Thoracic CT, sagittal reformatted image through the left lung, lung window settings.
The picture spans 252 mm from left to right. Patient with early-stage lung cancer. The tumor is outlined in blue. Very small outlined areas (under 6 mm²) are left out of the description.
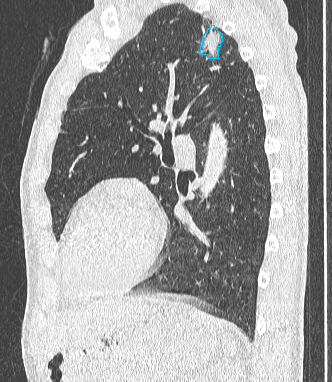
- Findings: This plane shows a solid nodule in the upper left lung, toward the back, about 25 by 18 mm.
- Impression: In keeping with the known early-stage lung cancer.